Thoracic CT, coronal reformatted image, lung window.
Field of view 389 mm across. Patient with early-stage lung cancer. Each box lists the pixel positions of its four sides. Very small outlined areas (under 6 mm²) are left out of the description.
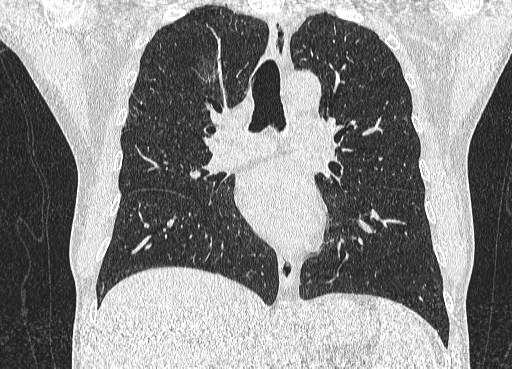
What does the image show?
Ground-glass nodule in the upper right lung, surrounded by aerated lung, about 2.4 x 1.9 cm in this plane. This is the known early-stage lung cancer.
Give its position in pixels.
Position: left=196, top=57, right=223, bottom=82.